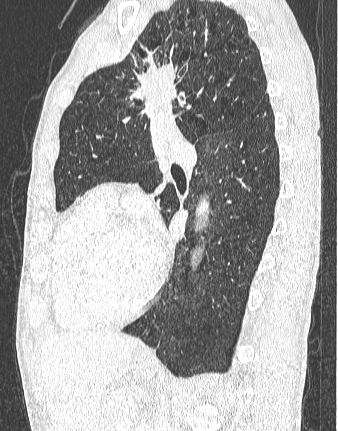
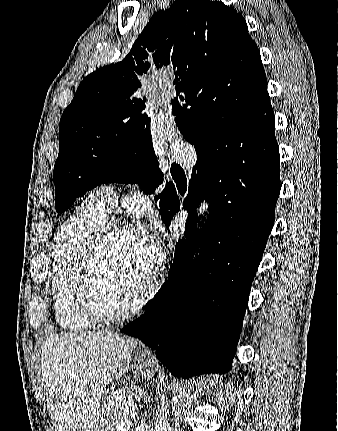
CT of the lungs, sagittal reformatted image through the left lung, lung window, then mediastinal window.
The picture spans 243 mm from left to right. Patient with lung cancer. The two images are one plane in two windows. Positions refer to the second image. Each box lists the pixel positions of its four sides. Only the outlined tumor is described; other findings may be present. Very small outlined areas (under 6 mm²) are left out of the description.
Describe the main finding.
Mass within the upper left lung, about 4.6 x 4.3 cm in this plane. In keeping with the known lung cancer.
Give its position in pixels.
Location on the image: left=127, top=53, right=182, bottom=113.